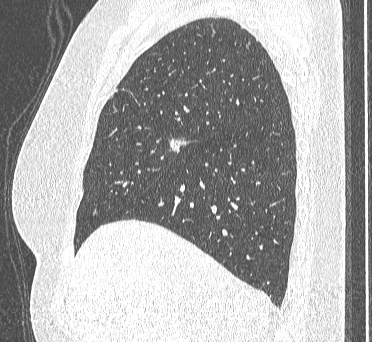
Chest CT, sagittal reconstruction of the right lung, lung window (level -700, width 1500 HU).
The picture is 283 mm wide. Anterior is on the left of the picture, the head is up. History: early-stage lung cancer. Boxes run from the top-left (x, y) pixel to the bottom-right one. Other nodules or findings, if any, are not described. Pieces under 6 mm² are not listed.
A solid nodule is seen in the mid right lung, surrounded by aerated lung; it measures about 17 by 15 mm here. Its bounding box is (168, 136) to (187, 153). In keeping with the known early-stage lung cancer.